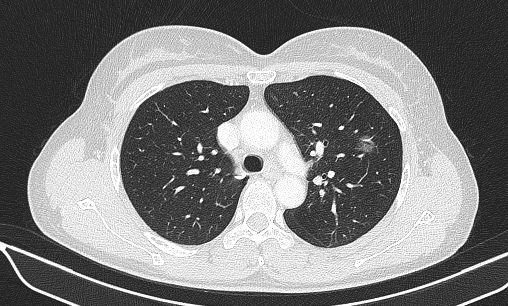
Thoracic CT, axial image, lung window (level -500, width 1400 HU).
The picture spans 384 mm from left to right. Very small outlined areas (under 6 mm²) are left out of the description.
There is a nodule within the left lung, with aerated lung around it, measuring about 16 by 14 mm on this slice. Concerning for primary lung cancer.